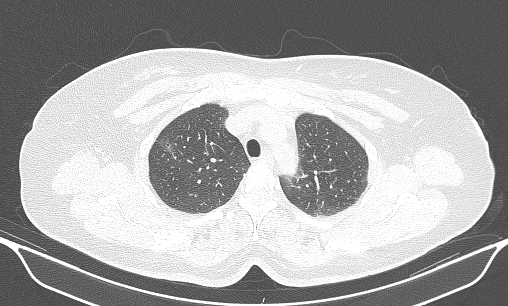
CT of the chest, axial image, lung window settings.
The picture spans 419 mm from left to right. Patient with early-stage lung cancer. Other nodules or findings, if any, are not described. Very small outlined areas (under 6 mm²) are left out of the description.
Nodule in the upper right lung, surrounded by aerated lung, about 17 x 9 mm in this plane. The tumor is larger on the slices below.